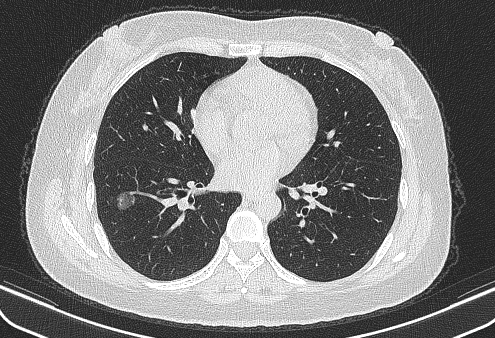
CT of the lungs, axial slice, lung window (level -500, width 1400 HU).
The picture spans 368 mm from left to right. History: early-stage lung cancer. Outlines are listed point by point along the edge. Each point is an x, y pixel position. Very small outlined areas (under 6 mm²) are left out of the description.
- Findings: This slice shows a nodule within the right lung, with aerated lung around it, about 19 x 16 mm.
- Position: Its edge follows 120,189 124,192 128,191 131,194 131,196 135,198 135,201 128,208 125,209 118,208 115,202 114,201 112,202 110,200 112,196 116,195 120,191.
- Impression: This is the known early-stage lung cancer.